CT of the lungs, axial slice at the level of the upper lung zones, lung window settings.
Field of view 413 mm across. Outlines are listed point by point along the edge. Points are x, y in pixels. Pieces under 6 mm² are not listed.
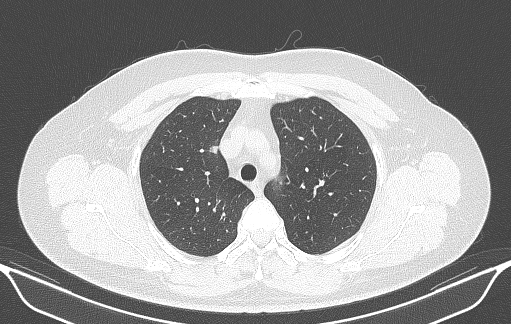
- Findings: This slice shows a solid nodule in the upper right lung, about 1.3 x 1.0 cm.
- Position: Its outline runs through 213,145 217,145 219,147 218,152 220,154 217,155 219,157 215,160 212,157 210,158 209,157 210,156 209,155 211,153 209,150.
- Impression: Suspicious for primary lung cancer.